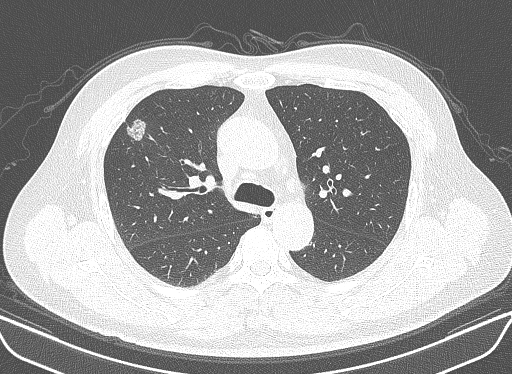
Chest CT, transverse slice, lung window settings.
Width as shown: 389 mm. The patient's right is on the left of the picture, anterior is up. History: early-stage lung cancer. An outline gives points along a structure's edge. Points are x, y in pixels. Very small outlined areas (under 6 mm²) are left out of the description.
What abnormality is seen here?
A nodule is seen in the right lung, surrounded by aerated lung, anteriorly; it measures about 18 by 18 mm here. In keeping with the known early-stage lung cancer.
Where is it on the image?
Its edge follows 137,119 140,120 142,123 143,122 146,123 147,125 142,135 143,138 140,141 129,135 125,130 126,127 130,126.